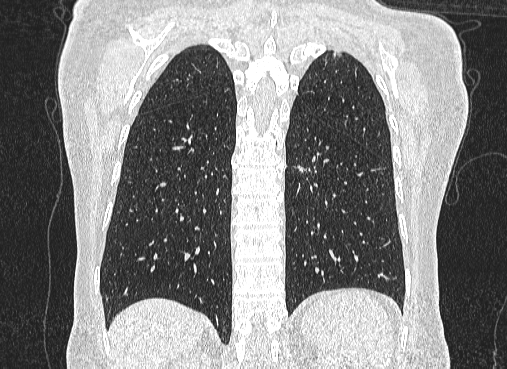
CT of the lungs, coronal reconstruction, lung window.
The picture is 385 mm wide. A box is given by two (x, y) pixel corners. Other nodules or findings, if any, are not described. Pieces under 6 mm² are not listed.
Nodule within the upper left lung, about 5 by 3 mm in this plane. Only the margin of the tumor lies in this plane. It lies within (336, 50)-(339, 56).